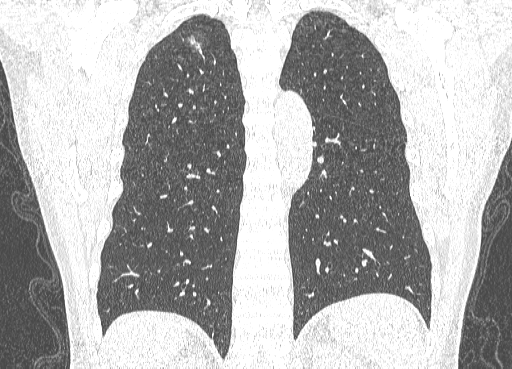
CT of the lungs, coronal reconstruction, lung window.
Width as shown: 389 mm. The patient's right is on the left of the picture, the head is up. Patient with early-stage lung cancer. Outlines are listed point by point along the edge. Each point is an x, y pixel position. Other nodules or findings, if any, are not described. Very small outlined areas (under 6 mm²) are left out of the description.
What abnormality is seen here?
This plane shows a nodule within the upper right lung, with aerated lung around it, about 2.0 x 1.7 cm. This is the known early-stage lung cancer.
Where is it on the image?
Outline: 192,32 205,32 206,33 206,35 208,36 206,50 204,49 193,50 191,48 191,45 188,44 186,36 187,34 190,34.